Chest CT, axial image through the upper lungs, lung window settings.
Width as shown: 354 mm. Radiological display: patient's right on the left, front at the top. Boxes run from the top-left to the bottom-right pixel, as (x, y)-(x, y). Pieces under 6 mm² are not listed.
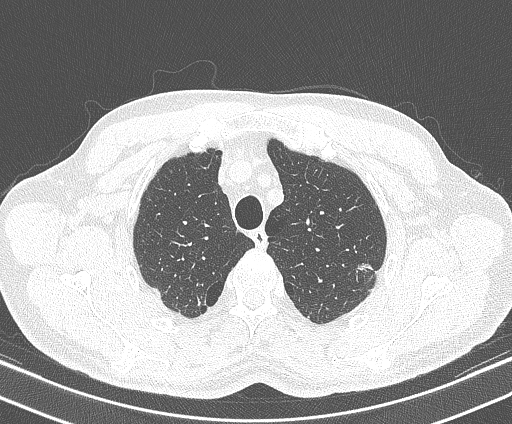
{"findings": "Nodule within the upper left lung, with aerated lung around it, posteriorly, about 13 x 9 mm in this plane.", "position": "Its bounding box is (358, 264)-(373, 278).", "impression": "Suspicious for primary lung cancer."}